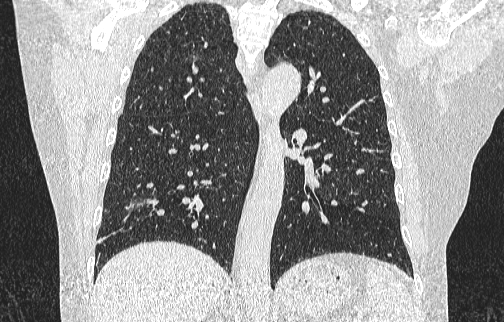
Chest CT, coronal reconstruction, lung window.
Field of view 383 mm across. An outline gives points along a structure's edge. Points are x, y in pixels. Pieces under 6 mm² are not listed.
Description: A nodule is seen within the lower right lung, with aerated lung around it; it measures about 22 by 14 mm here. Its edge follows 135,196 139,196 142,200 153,199 155,200 155,204 153,206 151,206 150,204 148,204 147,206 146,204 144,210 141,212 130,211 130,200 133,200.
Impression: Concerning for primary lung cancer.